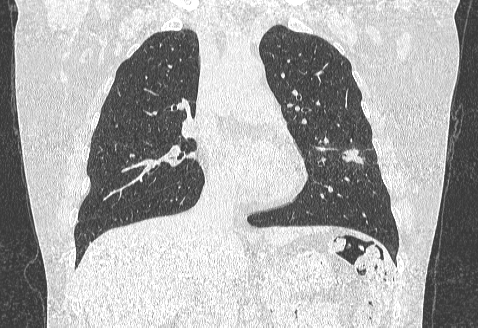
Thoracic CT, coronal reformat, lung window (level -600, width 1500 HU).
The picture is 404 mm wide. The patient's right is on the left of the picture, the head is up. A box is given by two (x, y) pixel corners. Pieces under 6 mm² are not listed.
{"findings": "Solid nodule in the mid left lung, surrounded by aerated lung, about 2.1 x 1.4 cm in this plane.", "position": "It lies within (342, 147)-(364, 165).", "impression": "Suspicious for primary lung cancer."}